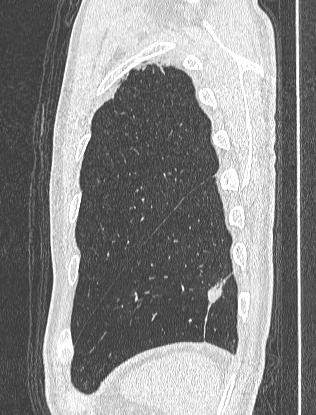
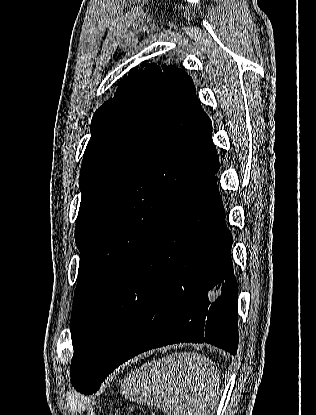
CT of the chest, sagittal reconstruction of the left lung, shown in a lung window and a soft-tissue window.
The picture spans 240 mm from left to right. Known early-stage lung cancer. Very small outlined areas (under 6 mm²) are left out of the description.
{"findings": "This plane shows a nodule in the lower left lung, surrounded by aerated lung, toward the back, about 21 x 11 mm.", "impression": "In keeping with the known early-stage lung cancer."}